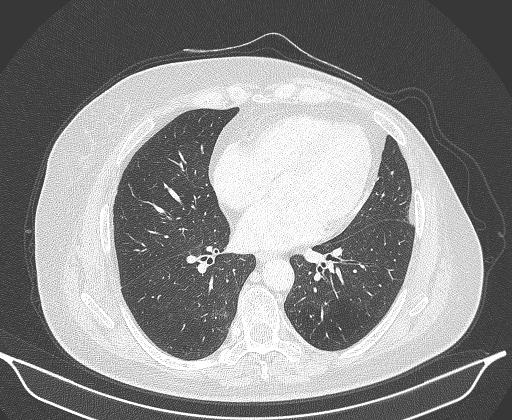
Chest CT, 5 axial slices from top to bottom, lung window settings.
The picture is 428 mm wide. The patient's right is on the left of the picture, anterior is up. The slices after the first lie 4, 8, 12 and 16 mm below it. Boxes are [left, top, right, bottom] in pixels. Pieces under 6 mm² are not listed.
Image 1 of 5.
There is a nodule in the right lung, toward the back, measuring about 14 x 12 mm on this slice. This slice lies near the upper end of the tumor. Its bounding box is [214, 305, 230, 318].
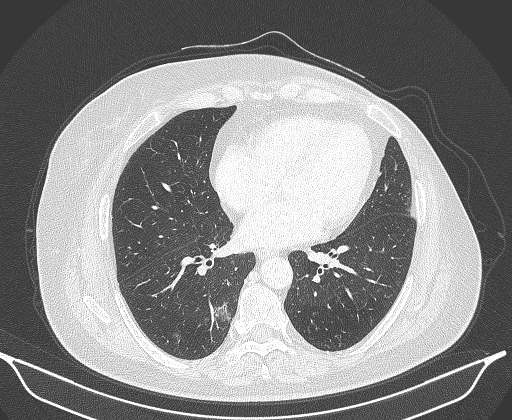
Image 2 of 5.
It measures about 21 by 20 mm on this slice.
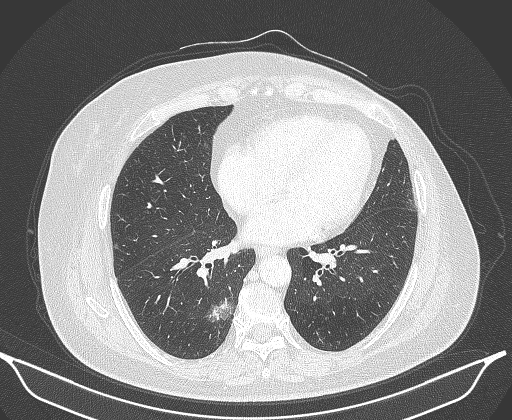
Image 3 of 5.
It measures about 25 by 19 mm on this slice.
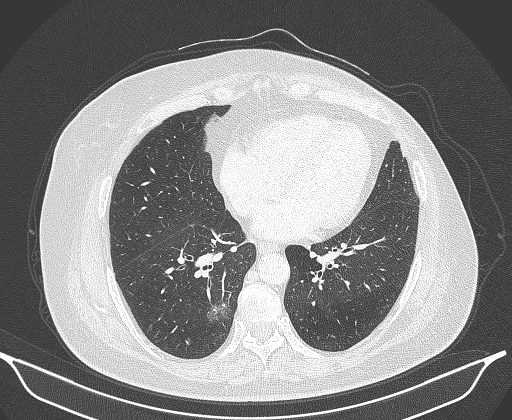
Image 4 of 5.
The nodule measures about 23 by 19 mm here.
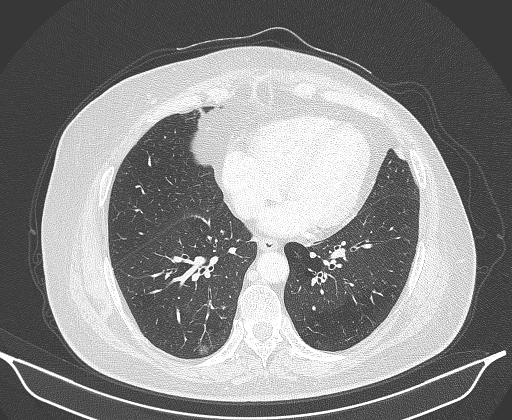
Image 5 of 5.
A nodule is seen in the lower right lung, toward the back; it measures about 15 by 11 mm here. The tumor is larger on the slices above. Position: [210, 305, 225, 317].
Conclusion: Nodule measuring 2.5 x 1.9 cm on its widest slice and 21 mm from top to bottom, volume about 4.4 mL. Primary lung cancer should be considered.